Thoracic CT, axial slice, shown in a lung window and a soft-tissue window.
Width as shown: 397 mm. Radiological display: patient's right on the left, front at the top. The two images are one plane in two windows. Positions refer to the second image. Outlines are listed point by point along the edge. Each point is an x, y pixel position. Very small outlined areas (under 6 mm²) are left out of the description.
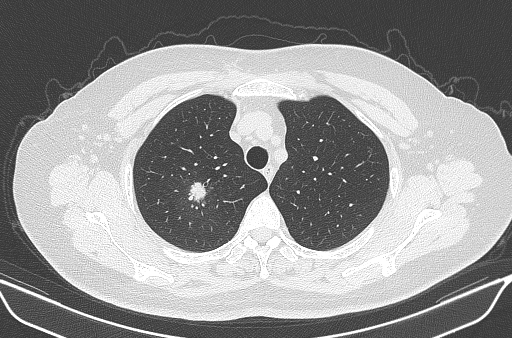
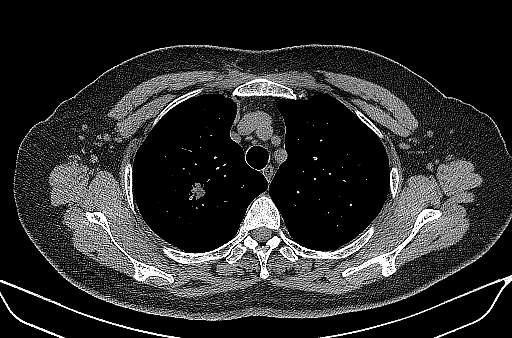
{"findings": "Solid nodule in the upper right lung, surrounded by aerated lung, about 16 x 15 mm in this plane.", "position": "Its outline runs through 197,181 201,185 204,184 206,186 205,188 206,194 200,200 194,199 188,191 189,185.", "impression": "Suspicious for primary lung cancer."}